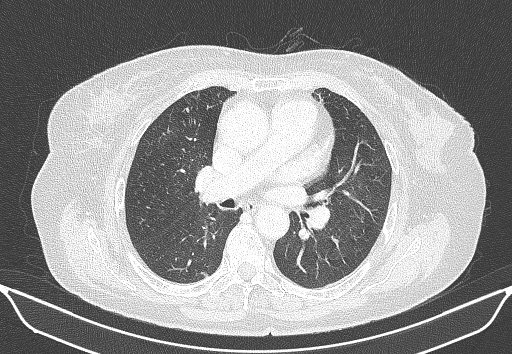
CT of the chest, transverse slice, lung window settings.
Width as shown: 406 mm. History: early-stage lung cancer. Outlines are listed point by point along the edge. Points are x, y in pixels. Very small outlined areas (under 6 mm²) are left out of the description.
On this image: Two separate areas of tumor are outlined on this slice. The tumor lies within the mid left lung, with aerated lung around it. Part 1 measures about 8 x 6 mm. Part 2 measures about 6 by 5 mm. The tumor is larger on the slices above. Part 1. Outline: 359,201 363,201 364,208 359,206 358,204. Part 2. Its outline runs through 361,211 365,211 366,214 364,217 361,216 360,214.